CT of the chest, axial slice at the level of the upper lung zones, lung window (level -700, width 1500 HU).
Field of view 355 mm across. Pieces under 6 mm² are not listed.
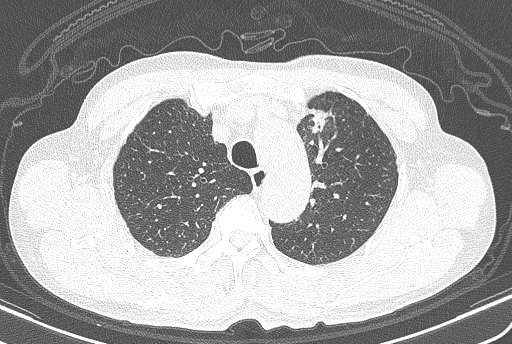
{"findings": "Nodule within the upper left lung, with aerated lung around it, toward the front, about 23 x 17 mm in this plane.", "impression": "Concerning for primary lung cancer."}